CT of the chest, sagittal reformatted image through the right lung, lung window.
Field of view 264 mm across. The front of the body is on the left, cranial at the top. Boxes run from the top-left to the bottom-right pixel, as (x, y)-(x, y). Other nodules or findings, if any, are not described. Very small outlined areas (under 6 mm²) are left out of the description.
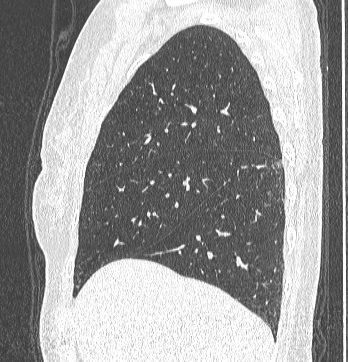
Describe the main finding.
There is a nodule in the mid right lung, posteriorly, measuring about 5 by 4 mm on this plane. This plane passes near the tumor's edge.
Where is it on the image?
Position: (277, 161)-(281, 166).